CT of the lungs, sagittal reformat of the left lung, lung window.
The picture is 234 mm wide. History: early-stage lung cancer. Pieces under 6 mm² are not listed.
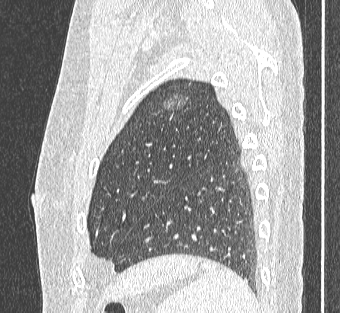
Nodule within the left lung, with aerated lung around it, about 19 by 16 mm in this plane. This is the known early-stage lung cancer.